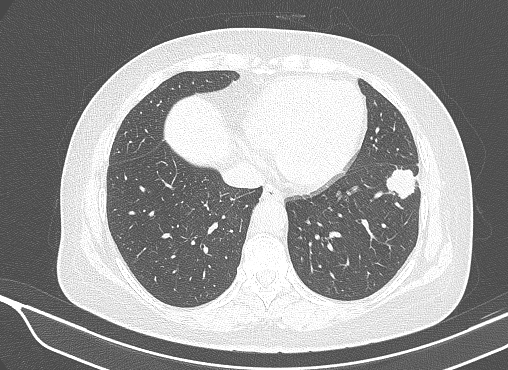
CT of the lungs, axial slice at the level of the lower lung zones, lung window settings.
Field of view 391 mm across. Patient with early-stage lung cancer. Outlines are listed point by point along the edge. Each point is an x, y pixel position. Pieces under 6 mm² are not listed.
This slice shows a solid nodule in the lower left lung, surrounded by aerated lung, about 26 by 24 mm. Its outline runs through 397,167 402,168 404,170 405,169 410,170 413,172 415,176 415,179 413,182 414,191 412,194 406,198 400,197 395,190 391,191 386,186 387,180 393,174 392,173 393,170. This is the known early-stage lung cancer.